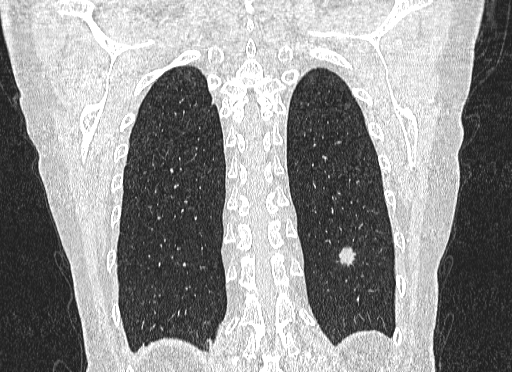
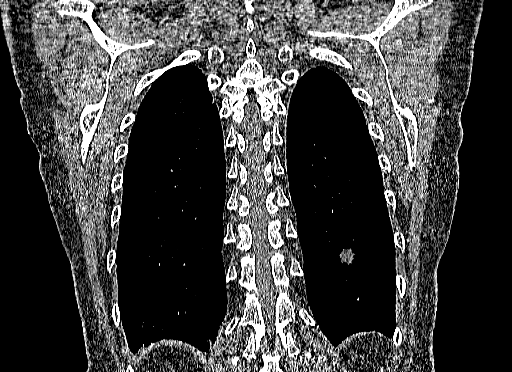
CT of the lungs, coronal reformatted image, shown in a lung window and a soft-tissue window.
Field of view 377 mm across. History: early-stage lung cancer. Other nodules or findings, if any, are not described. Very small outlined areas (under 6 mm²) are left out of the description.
Findings: There is a solid nodule in the lower left lung, surrounded by aerated lung, measuring about 17 x 13 mm on this plane.
IMPRESSION: In keeping with the known early-stage lung cancer.